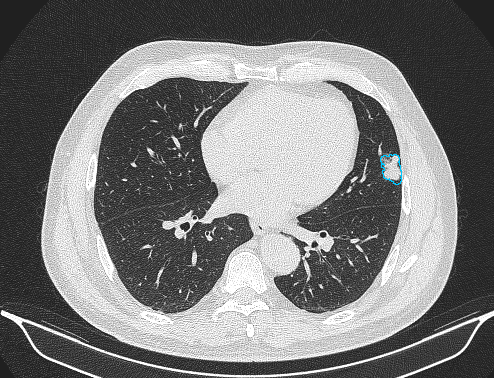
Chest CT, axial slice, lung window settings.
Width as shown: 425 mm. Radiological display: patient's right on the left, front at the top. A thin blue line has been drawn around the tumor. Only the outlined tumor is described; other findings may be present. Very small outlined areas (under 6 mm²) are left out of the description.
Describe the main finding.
There is a solid nodule within the left lung, measuring about 2.7 x 2.0 cm on this slice. Concerning for primary lung cancer.